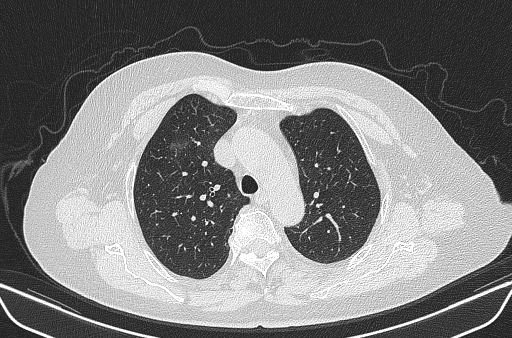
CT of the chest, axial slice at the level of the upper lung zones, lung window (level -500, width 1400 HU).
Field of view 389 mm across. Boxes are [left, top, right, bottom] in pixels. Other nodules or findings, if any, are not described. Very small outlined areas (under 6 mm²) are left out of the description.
This slice shows a nodule in the upper right lung, surrounded by aerated lung, anteriorly, about 1.4 x 1.1 cm. It lies within [171, 139, 188, 152]. Concerning for primary lung cancer.